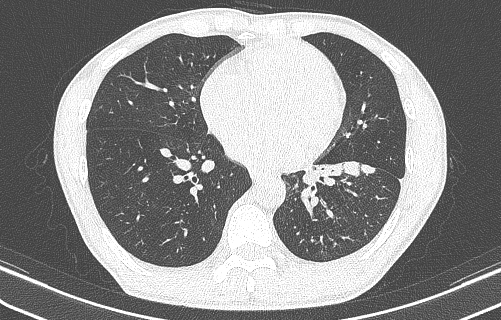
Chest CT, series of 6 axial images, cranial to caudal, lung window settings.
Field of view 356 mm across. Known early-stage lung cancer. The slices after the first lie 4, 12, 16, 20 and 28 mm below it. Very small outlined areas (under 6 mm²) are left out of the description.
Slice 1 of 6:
Lesion in the left lung, surrounded by aerated lung, about 29 x 12 mm in this plane.
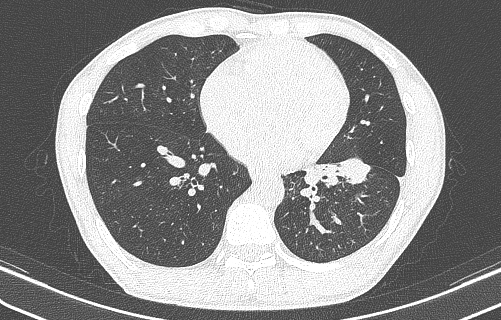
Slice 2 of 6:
The solid lesion measures about 2.4 x 2.4 cm here.
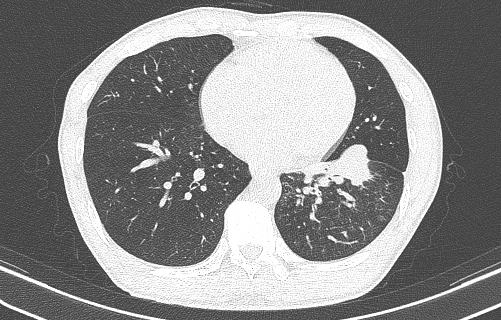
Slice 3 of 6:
This slice shows a solid mass within the lower left lung, about 3.0 x 2.5 cm.
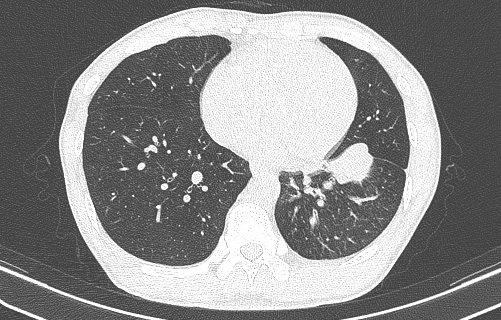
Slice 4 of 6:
There is a solid mass within the lower left lung, with aerated lung around it, measuring about 3.3 x 2.7 cm on this slice.
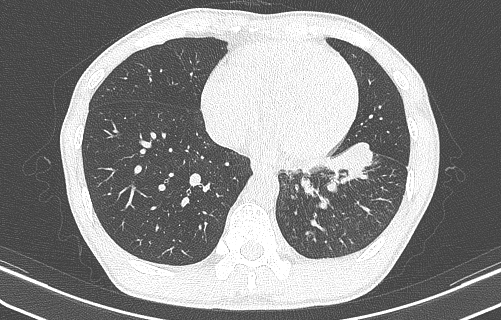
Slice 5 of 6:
Solid mass in the lower left lung, about 31 by 25 mm in this plane.
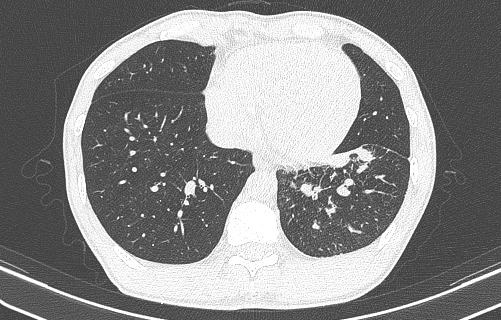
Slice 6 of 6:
It measures about 27 by 13 mm on this slice.
IMPRESSION: The solid mass measures 33 by 27 mm at its widest and spans 35 mm craniocaudally. In keeping with the known early-stage lung cancer.